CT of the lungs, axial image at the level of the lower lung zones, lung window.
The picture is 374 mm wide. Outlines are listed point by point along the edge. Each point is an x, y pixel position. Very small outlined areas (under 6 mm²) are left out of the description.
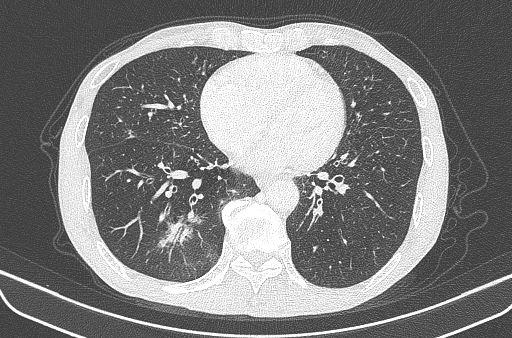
Description: There is a mass within the lower right lung, with aerated lung around it, posteriorly, measuring about 38 by 23 mm on this slice. Its edge follows (190, 211) (195, 212) (202, 221) (199, 225) (193, 227) (194, 230) (193, 229) (191, 231) (186, 245) (183, 247) (178, 246) (173, 251) (160, 248) (156, 239) (159, 235) (166, 232) (166, 223) (170, 220) (175, 223) (176, 220) (180, 219) (180, 217) (185, 217).
IMPRESSION: Suspicious for primary lung cancer.